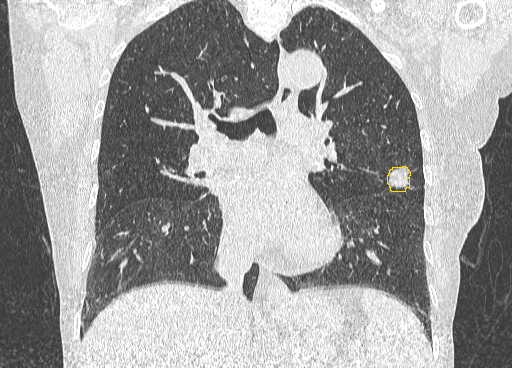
CT of the chest, coronal reformatted image, lung window (level -600, width 1600 HU).
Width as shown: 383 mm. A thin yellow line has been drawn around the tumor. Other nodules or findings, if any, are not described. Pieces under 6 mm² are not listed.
{"findings": "There is a solid nodule in the mid left lung, surrounded by aerated lung, measuring about 20 x 18 mm on this plane.", "impression": "Concerning for primary lung cancer."}